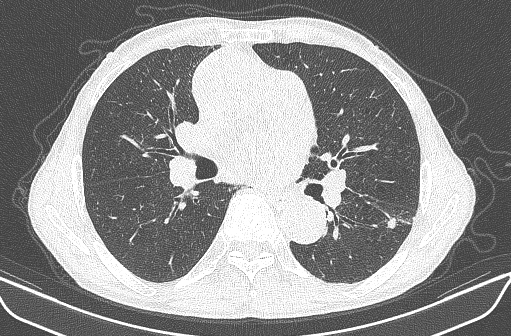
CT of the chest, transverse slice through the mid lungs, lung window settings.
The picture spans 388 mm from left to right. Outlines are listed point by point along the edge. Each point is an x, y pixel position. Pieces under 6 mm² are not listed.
- Findings: There is a nodule in the mid left lung, surrounded by aerated lung, toward the back, measuring about 1.2 x 1.0 cm on this slice.
- Position: Its outline runs through 387,216 398,217 398,220 393,228 391,227 389,228 387,226 388,224 386,220.
- Impression: Concerning for primary lung cancer.